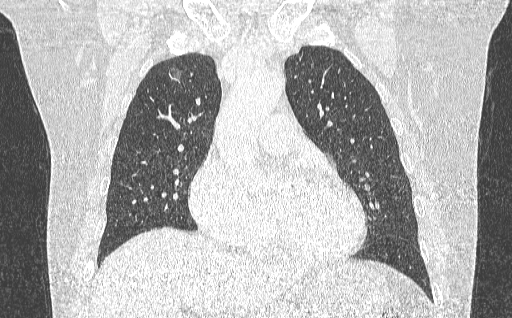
CT of the chest, coronal reformat, lung window (level -600, width 1600 HU).
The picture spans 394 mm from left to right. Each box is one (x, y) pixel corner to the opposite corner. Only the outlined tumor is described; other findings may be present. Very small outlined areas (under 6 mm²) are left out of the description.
Description: Nodule within the upper right lung, with aerated lung around it, about 8 x 7 mm in this plane. This plane passes near the tumor's edge. It lies within (175, 70) to (184, 77).